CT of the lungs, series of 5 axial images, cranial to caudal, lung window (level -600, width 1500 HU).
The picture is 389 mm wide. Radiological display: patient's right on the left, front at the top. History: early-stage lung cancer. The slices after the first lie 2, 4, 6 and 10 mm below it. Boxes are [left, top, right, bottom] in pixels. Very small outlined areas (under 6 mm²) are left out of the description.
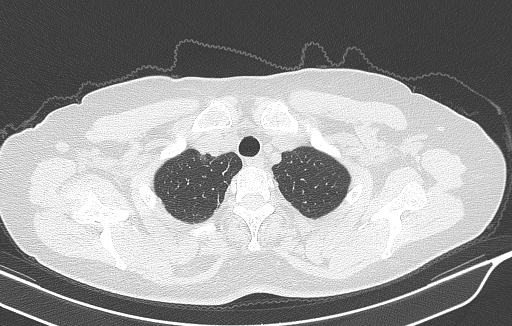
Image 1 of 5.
This slice shows a nodule within the upper right lung, about 7 by 6 mm. The tumor is larger on the slices below. Position: [200, 157, 206, 162].
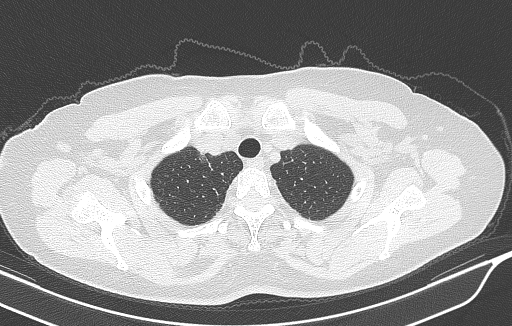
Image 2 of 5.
At this level it is about 10 by 7 mm. Location on the image: [198, 152, 208, 164].
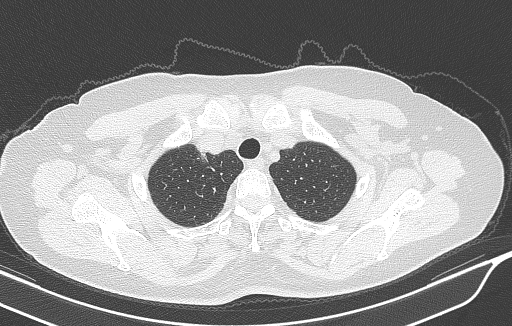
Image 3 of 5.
There is a nodule within the upper right lung, measuring about 12 by 9 mm on this slice. Location on the image: [198, 150, 207, 164].
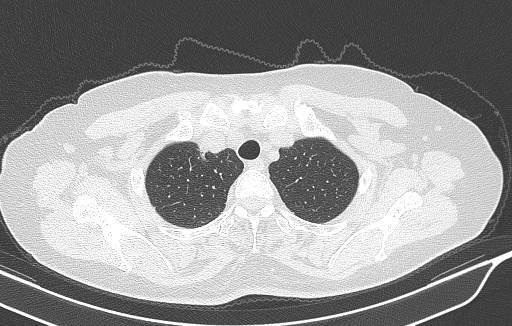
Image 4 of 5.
There is a nodule within the upper right lung, measuring about 12 by 8 mm on this slice. It lies within [197, 150, 208, 163].
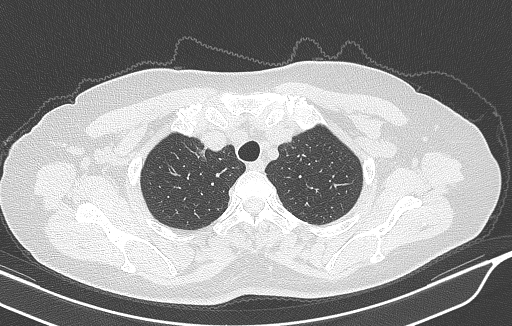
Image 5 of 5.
Nodule within the upper right lung, with aerated lung around it, about 11 by 8 mm in this plane. It lies within [197, 150, 207, 161].
Impression: Nodule measuring 12 x 9 mm on its widest slice and 15 mm from top to bottom, volume about 0.66 mL. This is the known early-stage lung cancer.